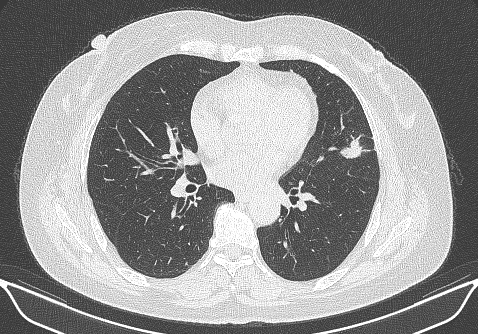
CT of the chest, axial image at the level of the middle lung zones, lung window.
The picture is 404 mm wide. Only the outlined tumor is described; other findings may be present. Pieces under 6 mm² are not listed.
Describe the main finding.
There is a solid nodule in the mid left lung, surrounded by aerated lung, measuring about 20 x 17 mm on this slice. Primary lung cancer should be considered.